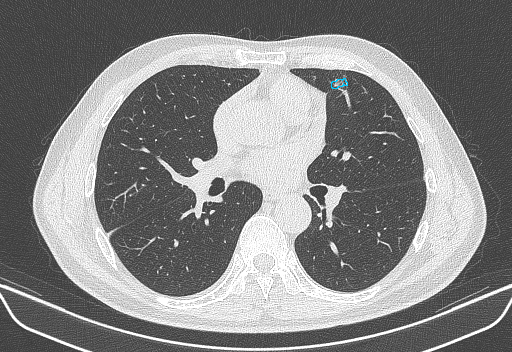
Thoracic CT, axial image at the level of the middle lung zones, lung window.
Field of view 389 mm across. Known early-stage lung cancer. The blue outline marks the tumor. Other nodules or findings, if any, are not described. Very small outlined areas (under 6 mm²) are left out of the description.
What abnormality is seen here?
Nodule in the mid left lung, surrounded by aerated lung, anteriorly, about 12 by 6 mm in this plane. This slice lies near the lower end of the tumor.